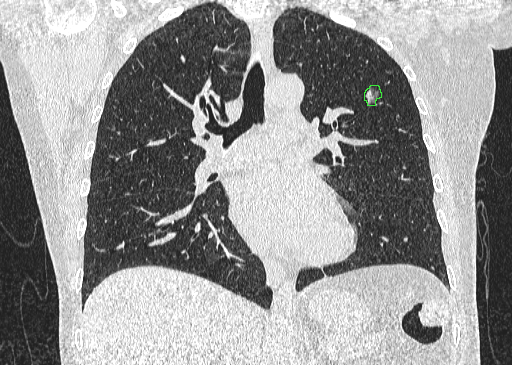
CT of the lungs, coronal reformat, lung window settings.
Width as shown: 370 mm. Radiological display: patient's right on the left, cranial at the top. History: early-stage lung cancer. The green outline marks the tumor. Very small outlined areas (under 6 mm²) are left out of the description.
{"findings": "This plane shows a nodule within the upper left lung, with aerated lung around it, about 15 x 11 mm.", "impression": "This is the known early-stage lung cancer."}